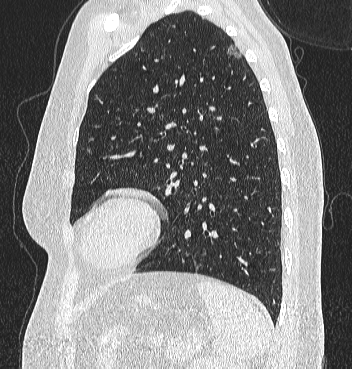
Thoracic CT, sagittal reconstruction through the left lung, lung window settings.
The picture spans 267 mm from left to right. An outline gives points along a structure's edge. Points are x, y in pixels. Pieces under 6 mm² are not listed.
{"findings": "Nodule within the upper left lung, posteriorly, about 1.5 x 1.1 cm in this plane.", "position": "Its outline runs through (227, 42) (230, 45) (234, 45) (236, 49) (240, 51) (239, 56) (235, 57) (228, 56) (227, 54) (225, 54).", "impression": "Concerning for primary lung cancer."}